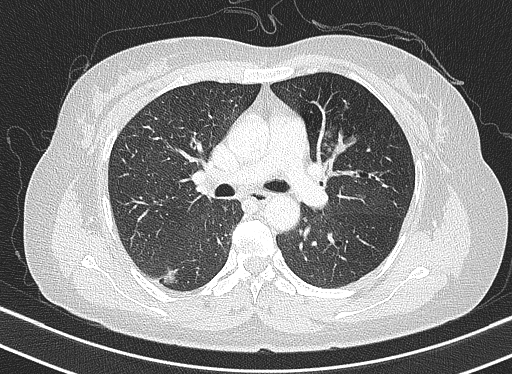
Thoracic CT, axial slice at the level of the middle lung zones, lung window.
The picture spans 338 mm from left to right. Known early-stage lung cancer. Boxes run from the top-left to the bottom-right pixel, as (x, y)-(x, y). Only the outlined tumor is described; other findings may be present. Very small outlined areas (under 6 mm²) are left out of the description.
Nodule within the mid right lung, toward the back, about 17 x 12 mm in this plane. The tumor is larger on the slices below. It lies within (151, 268)-(176, 285).